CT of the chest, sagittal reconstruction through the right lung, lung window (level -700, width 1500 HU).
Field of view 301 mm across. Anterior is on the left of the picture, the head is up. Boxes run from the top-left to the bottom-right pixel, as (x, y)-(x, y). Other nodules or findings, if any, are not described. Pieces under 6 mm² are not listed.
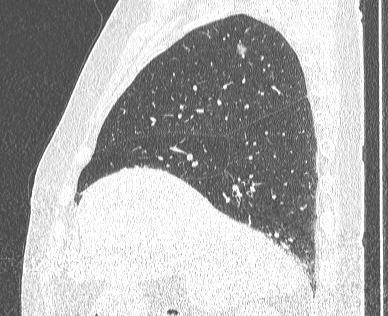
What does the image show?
There is a nodule in the upper right lung, surrounded by aerated lung, measuring about 12 x 9 mm on this plane. Suspicious for primary lung cancer.
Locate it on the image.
Location on the image: (237, 41)-(247, 54).